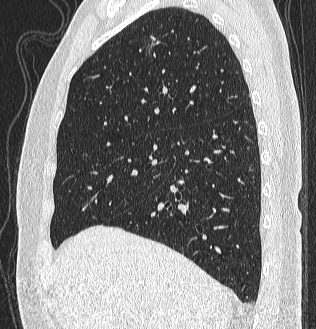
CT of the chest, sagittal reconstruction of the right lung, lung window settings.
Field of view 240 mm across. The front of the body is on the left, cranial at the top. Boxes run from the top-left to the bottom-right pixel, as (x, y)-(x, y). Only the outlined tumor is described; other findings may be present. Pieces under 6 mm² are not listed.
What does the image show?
This plane shows a nodule in the upper right lung, surrounded by aerated lung, about 1.6 x 1.1 cm. Suspicious for primary lung cancer.
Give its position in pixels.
Location on the image: (143, 38)-(158, 57).